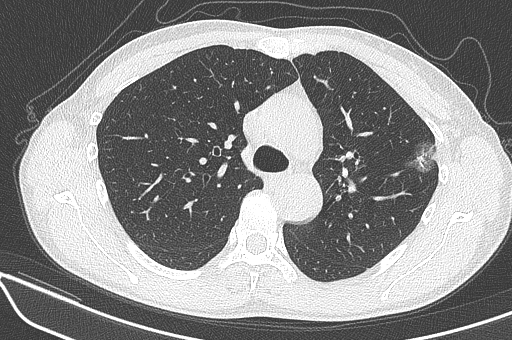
Thoracic CT, transverse slice, lung window (level -600, width 1500 HU).
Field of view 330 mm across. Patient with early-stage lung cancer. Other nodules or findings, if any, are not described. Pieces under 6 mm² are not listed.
Findings: Nodule within the left lung, about 21 by 18 mm in this plane.
Impression: This is the known early-stage lung cancer.